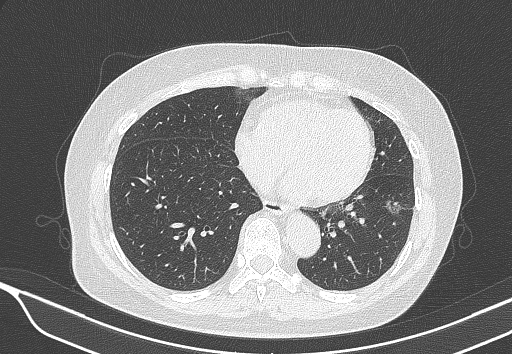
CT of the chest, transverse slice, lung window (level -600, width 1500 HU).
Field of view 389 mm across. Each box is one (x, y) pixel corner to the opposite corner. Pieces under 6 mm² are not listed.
There is a nodule within the lower left lung, with aerated lung around it, measuring about 15 x 11 mm on this slice. Position: (385, 201) to (400, 215). Concerning for primary lung cancer.